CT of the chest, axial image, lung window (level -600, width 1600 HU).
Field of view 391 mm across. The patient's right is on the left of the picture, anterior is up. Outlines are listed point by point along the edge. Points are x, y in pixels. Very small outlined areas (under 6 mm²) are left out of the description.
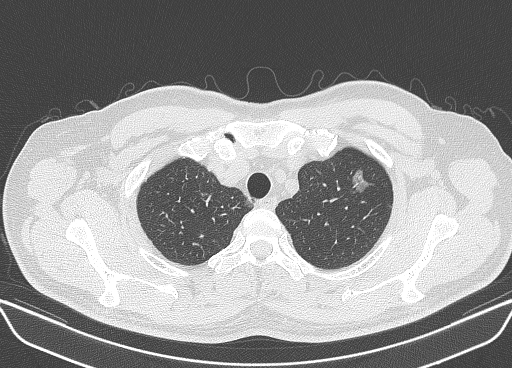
On this image: There is a nodule within the upper left lung, with aerated lung around it, anteriorly, measuring about 2.0 x 1.4 cm on this slice. Its edge follows 357,169 365,173 364,177 369,184 364,193 362,194 353,189 352,187 353,185 352,175 354,171.
IMPRESSION: Concerning for primary lung cancer.